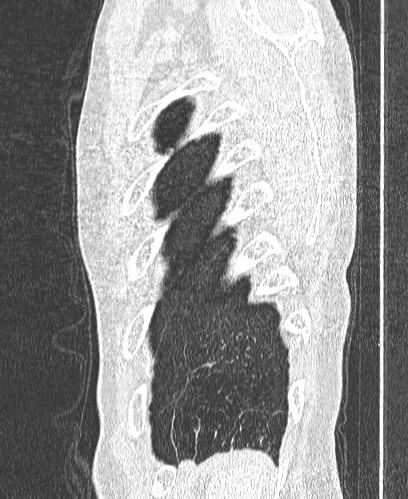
CT of the chest, sagittal reformatted image of the left lung, lung window (level -600, width 1500 HU).
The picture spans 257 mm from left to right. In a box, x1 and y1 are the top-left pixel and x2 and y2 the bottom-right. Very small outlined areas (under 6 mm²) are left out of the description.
There is a nodule in the lower left lung, surrounded by aerated lung, measuring about 10 by 6 mm on this plane. Position: x1=203 y1=358 x2=217 y2=368. Primary lung cancer should be considered.